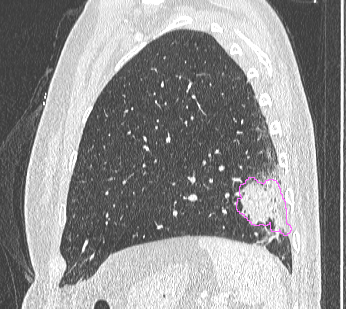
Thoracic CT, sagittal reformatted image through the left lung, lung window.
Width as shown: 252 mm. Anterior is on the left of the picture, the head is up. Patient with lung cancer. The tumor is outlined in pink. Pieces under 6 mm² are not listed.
A mass is seen in the lower left lung, toward the back; it measures about 50 x 35 mm here. In keeping with the known lung cancer.